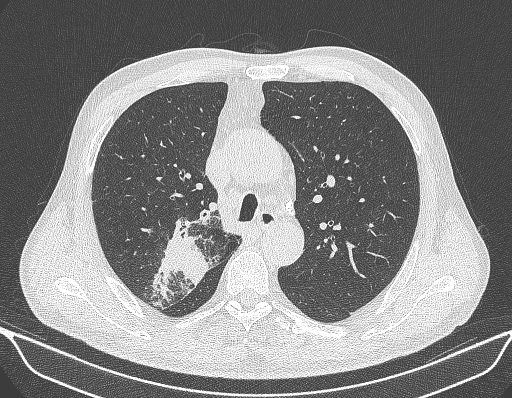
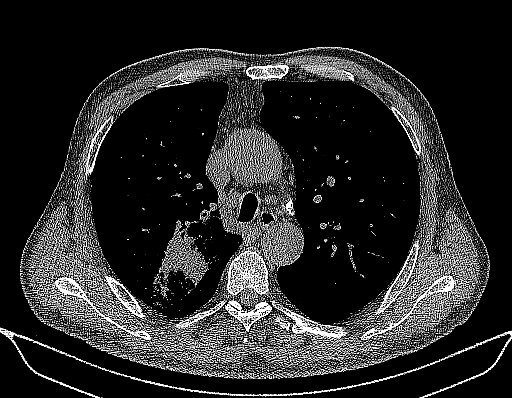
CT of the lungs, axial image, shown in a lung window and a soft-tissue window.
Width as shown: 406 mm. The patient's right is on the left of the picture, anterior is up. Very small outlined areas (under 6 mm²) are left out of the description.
- Findings: A solid mass is seen in the right lung, surrounded by aerated lung, toward the back; it measures about 53 by 43 mm here.
- Appearance: It has a median density of about 10 HU.
- Impression: Suspicious for primary lung cancer.